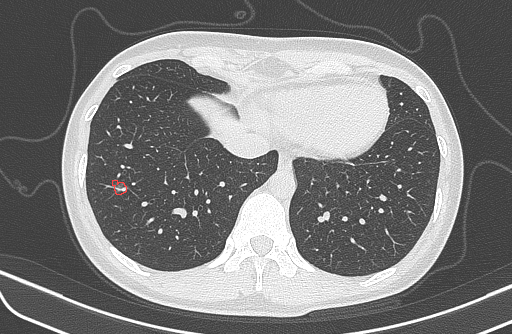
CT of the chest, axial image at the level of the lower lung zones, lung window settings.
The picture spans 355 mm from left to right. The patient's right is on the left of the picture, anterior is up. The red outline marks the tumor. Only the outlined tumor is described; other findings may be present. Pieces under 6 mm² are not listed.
- Findings: Nodule within the lower right lung, with aerated lung around it, about 11 by 8 mm in this plane.
- Impression: Suspicious for primary lung cancer.